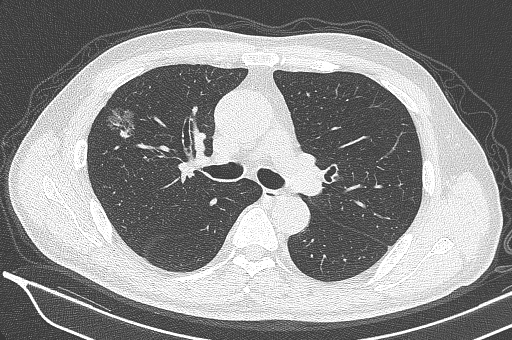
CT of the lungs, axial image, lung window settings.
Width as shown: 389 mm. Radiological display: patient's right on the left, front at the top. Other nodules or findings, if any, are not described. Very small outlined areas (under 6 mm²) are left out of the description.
This slice shows a nodule within the mid right lung, with aerated lung around it, anteriorly, about 27 by 23 mm. Suspicious for primary lung cancer.